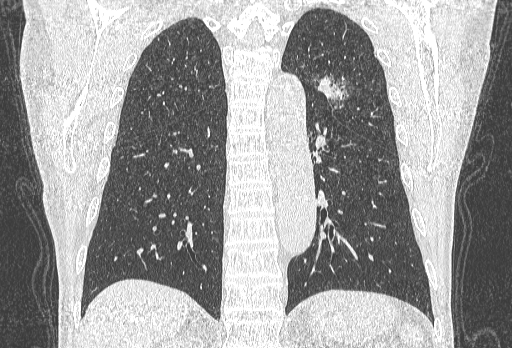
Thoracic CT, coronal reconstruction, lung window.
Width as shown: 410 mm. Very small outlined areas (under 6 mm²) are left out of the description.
Description: A mass is seen within the upper left lung, with aerated lung around it; it measures about 3.7 x 3.4 cm here.
Conclusion: Concerning for primary lung cancer.